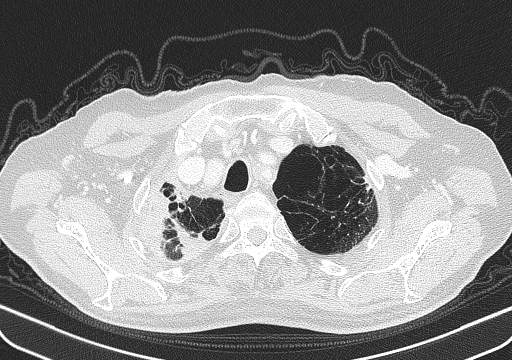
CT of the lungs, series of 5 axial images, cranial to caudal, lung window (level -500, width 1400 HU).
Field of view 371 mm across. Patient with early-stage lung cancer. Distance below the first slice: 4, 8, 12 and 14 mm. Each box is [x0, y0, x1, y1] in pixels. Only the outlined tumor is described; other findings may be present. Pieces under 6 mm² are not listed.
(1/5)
A nodule is seen within the upper left lung; it measures about 12 x 6 mm here. This slice lies near the upper end of the tumor. Its bounding box is [363, 177, 372, 191].
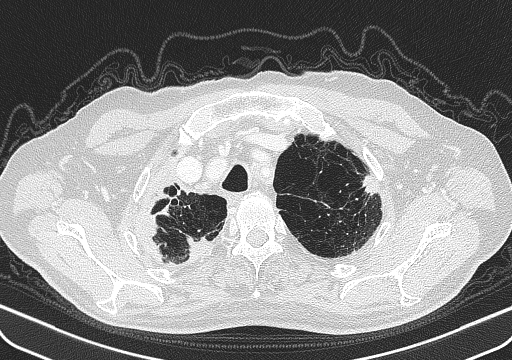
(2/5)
This slice shows a solid nodule within the upper left lung, about 19 x 13 mm. Its bounding box is [362, 173, 380, 197].
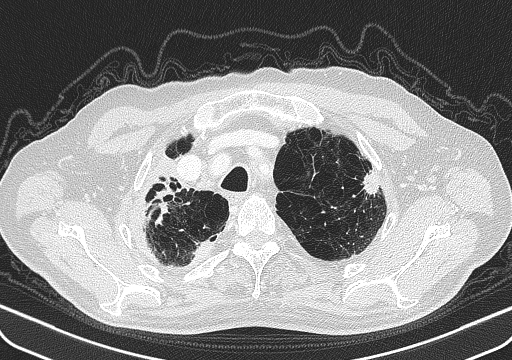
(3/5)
The solid nodule measures about 23 x 14 mm here. Position: [362, 168, 380, 198].
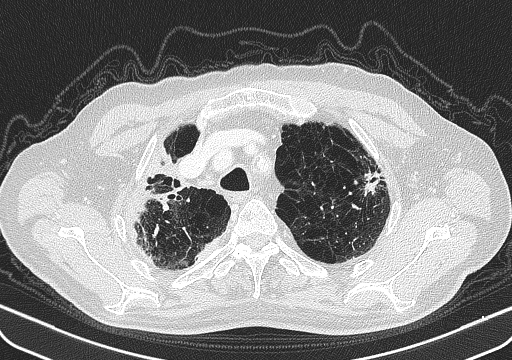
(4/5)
It measures about 21 x 16 mm on this slice. It lies within [363, 169, 384, 197].
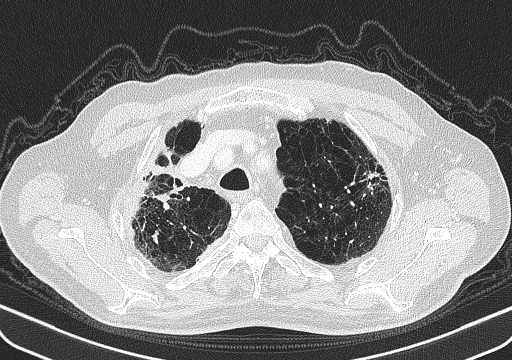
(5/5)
There is a solid nodule within the upper left lung, with aerated lung around it, measuring about 20 by 13 mm on this slice. Its bounding box is [365, 169, 382, 195].
Conclusion: Solid nodule measuring 2.3 x 1.4 cm on its widest slice and 20 mm from top to bottom, volume about 2.7 mL. In keeping with the known early-stage lung cancer.